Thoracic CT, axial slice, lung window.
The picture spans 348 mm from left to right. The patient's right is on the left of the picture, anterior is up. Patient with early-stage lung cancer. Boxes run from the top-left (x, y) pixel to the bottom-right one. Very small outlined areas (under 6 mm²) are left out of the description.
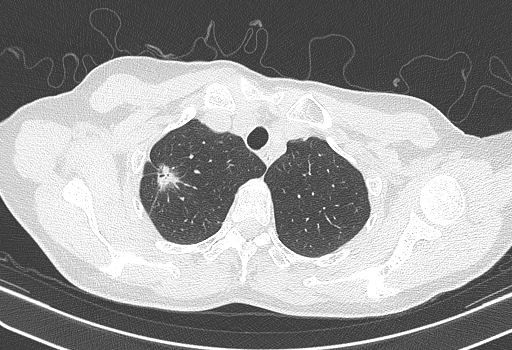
- Findings: A nodule is seen within the upper right lung, with aerated lung around it; it measures about 22 by 20 mm here.
- Position: It lies within (156, 165) to (181, 191).
- Impression: In keeping with the known early-stage lung cancer.